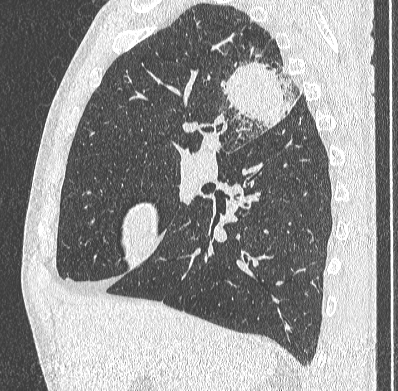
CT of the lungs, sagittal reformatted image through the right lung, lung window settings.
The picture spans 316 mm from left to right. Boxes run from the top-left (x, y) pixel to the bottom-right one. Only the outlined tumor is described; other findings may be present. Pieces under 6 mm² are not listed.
- Findings: Solid mass in the upper right lung, surrounded by aerated lung, posteriorly, about 60 x 53 mm in this plane.
- Position: Its bounding box is (224, 59) to (294, 130).
- Impression: Concerning for primary lung cancer.